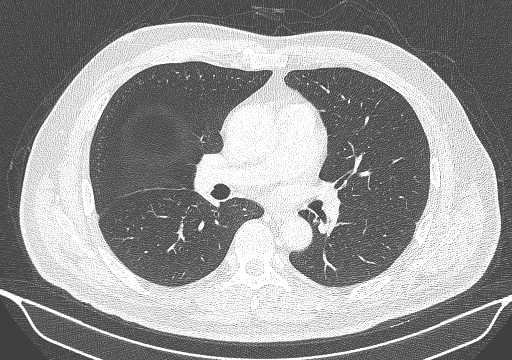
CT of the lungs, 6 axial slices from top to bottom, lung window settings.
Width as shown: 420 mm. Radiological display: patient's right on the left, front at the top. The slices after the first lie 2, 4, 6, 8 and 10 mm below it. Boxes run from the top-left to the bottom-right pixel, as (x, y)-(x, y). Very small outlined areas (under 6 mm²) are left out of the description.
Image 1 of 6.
A nodule is seen in the mid left lung, surrounded by aerated lung, toward the front; it measures about 10 by 9 mm here. Its bounding box is (352, 123)-(363, 133).
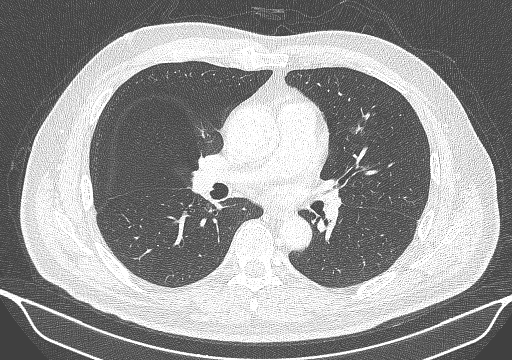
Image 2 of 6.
It measures about 14 by 13 mm on this slice. Position: (349, 120)-(365, 134).
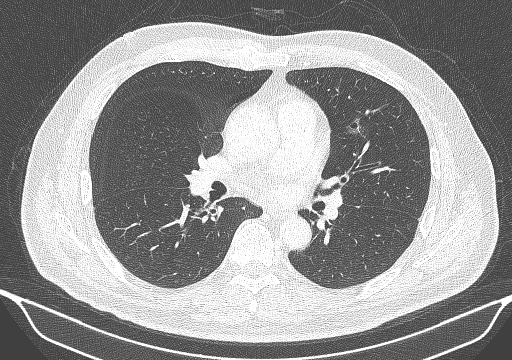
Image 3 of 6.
At this level it is about 15 by 14 mm. Location on the image: (348, 117)-(364, 134).
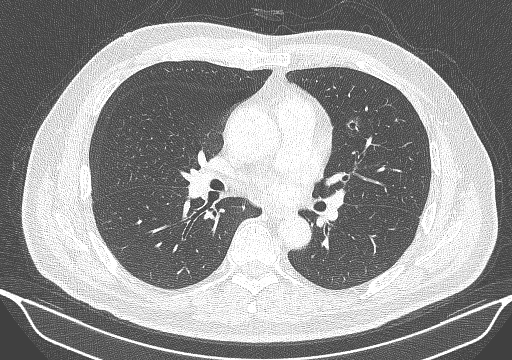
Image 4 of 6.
It measures about 15 x 12 mm on this slice. Position: (345, 117)-(361, 131).
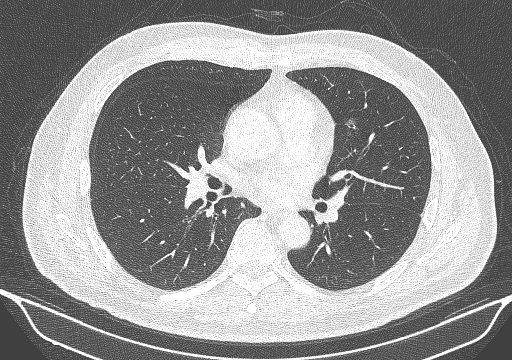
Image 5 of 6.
At this level it is about 12 x 9 mm. Position: (345, 119)-(358, 128).
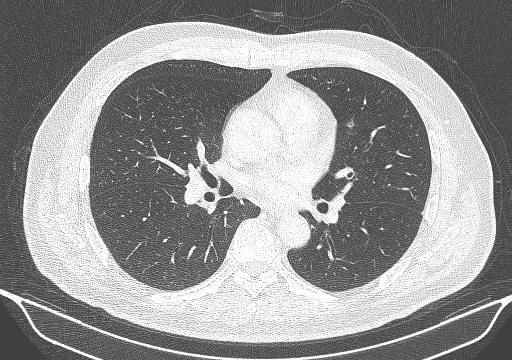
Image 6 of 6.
At this level it is about 8 by 7 mm. This slice lies near the lower end of the tumor. It lies within (347, 119)-(355, 127).
Impression: Nodule measuring 15 by 14 mm on its widest slice and 15 mm from top to bottom, volume about 1.1 mL. Suspicious for primary lung cancer.